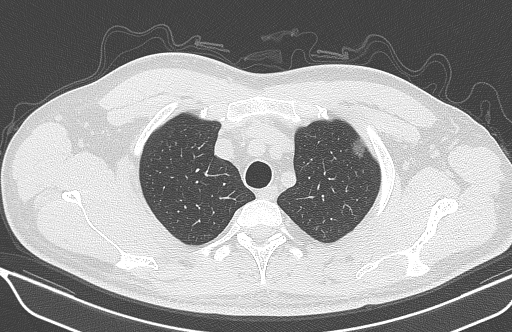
Thoracic CT, transverse slice, lung window.
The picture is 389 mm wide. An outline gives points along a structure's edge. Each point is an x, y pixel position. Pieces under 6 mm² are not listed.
FINDINGS: Ground-glass nodule within the upper left lung, anteriorly, about 15 x 12 mm in this plane. Its outline runs through (356, 140) (362, 141) (364, 144) (362, 146) (365, 147) (365, 151) (360, 158) (357, 153) (356, 156) (354, 152) (350, 149) (354, 141).
Conclusion: Primary lung cancer should be considered.